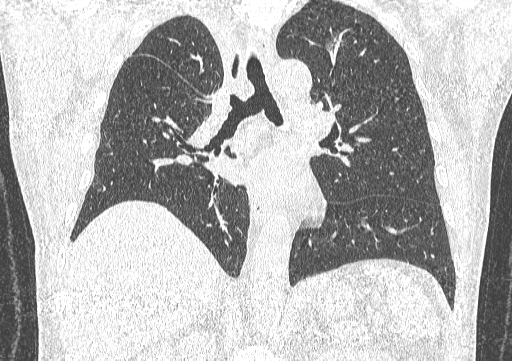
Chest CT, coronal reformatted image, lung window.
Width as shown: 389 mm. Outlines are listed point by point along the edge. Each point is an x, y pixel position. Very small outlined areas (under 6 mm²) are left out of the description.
{"findings": "Nodule in the upper left lung, surrounded by aerated lung, about 18 by 16 mm in this plane.", "position": "Its outline runs through (332, 32) (342, 33) (344, 34) (344, 38) (346, 39) (346, 45) (338, 53) (332, 52) (330, 48) (327, 48) (327, 36) (329, 36).", "impression": "Suspicious for primary lung cancer."}